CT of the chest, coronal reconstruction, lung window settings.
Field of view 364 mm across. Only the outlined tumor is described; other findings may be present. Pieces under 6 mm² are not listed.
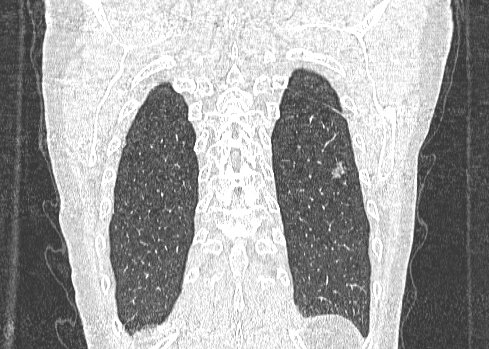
Nodule within the mid left lung, with aerated lung around it, about 16 x 12 mm in this plane. Suspicious for primary lung cancer.